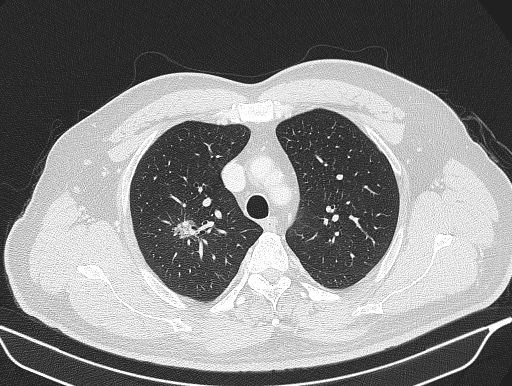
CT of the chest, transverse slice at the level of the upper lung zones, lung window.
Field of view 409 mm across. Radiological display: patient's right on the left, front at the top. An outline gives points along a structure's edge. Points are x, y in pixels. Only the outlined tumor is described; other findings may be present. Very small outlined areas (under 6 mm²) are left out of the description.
Description: A lesion is seen in the upper right lung, surrounded by aerated lung; it measures about 2.1 x 1.6 cm here. Its edge follows 183,220 190,220 195,222 194,226 197,228 197,232 192,237 179,237 174,234 174,231 172,230 172,226 175,225 178,221 181,222.
Summary: Concerning for primary lung cancer.